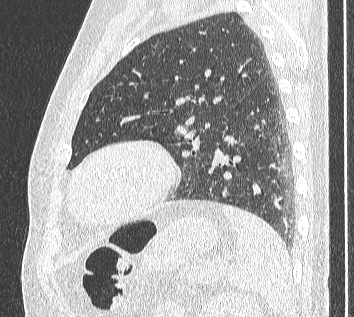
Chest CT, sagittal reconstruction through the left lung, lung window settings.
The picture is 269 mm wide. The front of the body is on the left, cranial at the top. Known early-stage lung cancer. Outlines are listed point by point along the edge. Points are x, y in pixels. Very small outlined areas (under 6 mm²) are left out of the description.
Description: The outlined tumor is cut in two separate parts on this plane. The tumor lies within the mid left lung, with aerated lung around it, posteriorly. Part 1 measures about 7 by 7 mm. Part 2 measures about 5 x 4 mm. Only the margin of the tumor lies in this plane. Part 1. Its edge follows 274,134 277,134 278,136 280,134 281,139 274,140 273,139. Part 2. Its edge follows 267,118 269,118 270,120 269,123 267,123 266,121.